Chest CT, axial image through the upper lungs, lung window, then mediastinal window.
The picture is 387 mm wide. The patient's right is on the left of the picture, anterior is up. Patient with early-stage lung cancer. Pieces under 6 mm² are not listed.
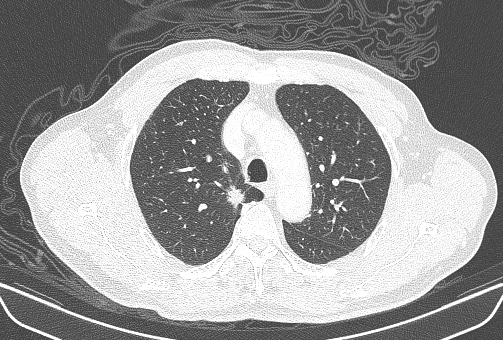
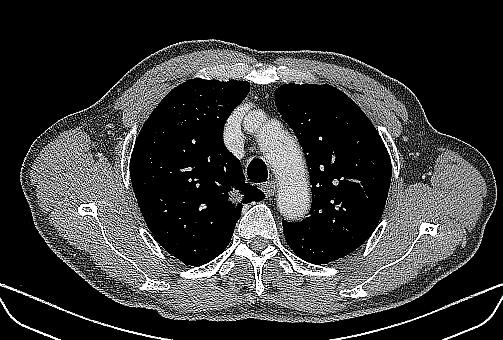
{"findings": "This slice shows a solid nodule within the upper right lung, about 1.7 x 1.5 cm.", "appearance": "It has a median CT number of about 15 HU.", "impression": "This is the known early-stage lung cancer."}